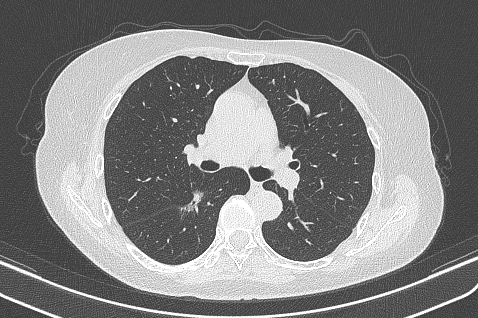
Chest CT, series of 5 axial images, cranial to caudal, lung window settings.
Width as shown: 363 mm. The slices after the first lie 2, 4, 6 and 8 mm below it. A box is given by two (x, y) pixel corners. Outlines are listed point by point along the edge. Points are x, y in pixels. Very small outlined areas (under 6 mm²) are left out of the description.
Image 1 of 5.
The outlined tumor is cut in two separate parts on this slice. The tumor lies within the mid right lung. Part 1 measures about 1.9 x 1.2 cm. Part 2 measures about 4 by 3 mm. Part 1. It lies within (183, 191)-(203, 211). Part 2. Position: (180, 205)-(182, 209).
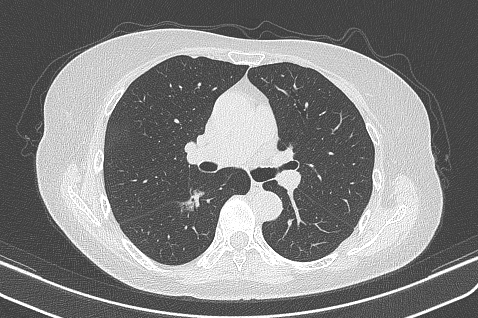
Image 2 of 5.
A nodule is seen in the mid right lung; it measures about 23 x 15 mm here. Position: (178, 189)-(204, 211).
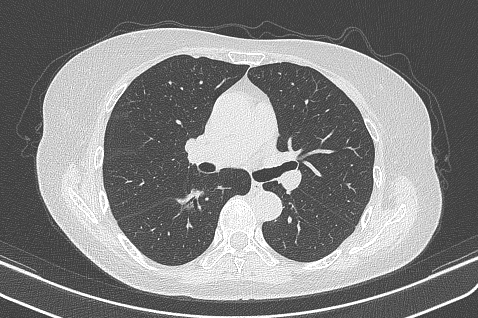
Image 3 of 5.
It measures about 2.3 x 1.6 cm on this slice. Its bounding box is (177, 188)-(204, 209).
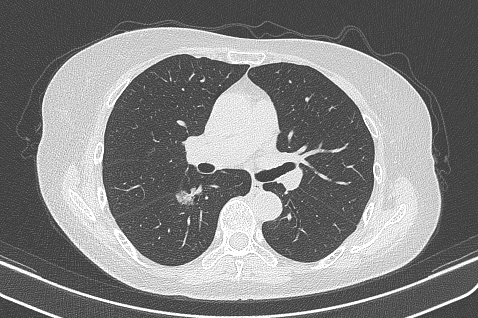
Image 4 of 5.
At this level it is about 24 x 18 mm. Its outline runs through (199, 185) (203, 187) (202, 189) (203, 191) (200, 195) (196, 196) (193, 199) (194, 203) (192, 206) (194, 208) (186, 204) (181, 204) (177, 200) (176, 201) (177, 200) (176, 191) (179, 193) (180, 191) (183, 190) (189, 193) (191, 188) (195, 187) (197, 189).
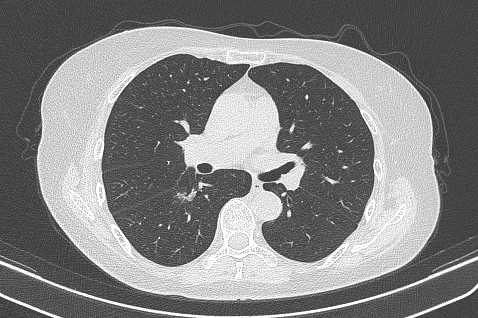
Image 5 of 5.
At this level it is about 2.2 x 1.2 cm. Outline: (199, 185) (203, 187) (201, 189) (202, 191) (200, 192) (197, 190) (196, 196) (194, 196) (188, 202) (181, 204) (178, 200) (177, 191) (178, 192) (183, 191) (182, 192) (183, 193) (188, 194) (191, 189) (195, 190) (198, 188).
Conclusion: Nodule measuring 2.3 x 1.5 cm on its widest slice and 15 mm from top to bottom, volume about 2 mL. Suspicious for primary lung cancer.